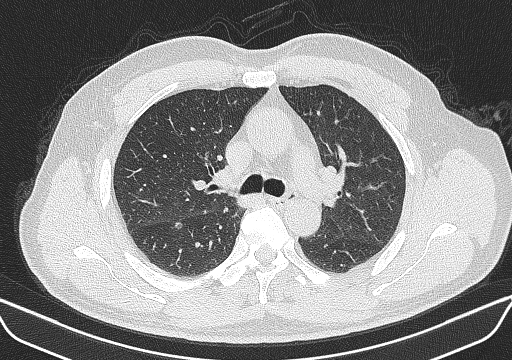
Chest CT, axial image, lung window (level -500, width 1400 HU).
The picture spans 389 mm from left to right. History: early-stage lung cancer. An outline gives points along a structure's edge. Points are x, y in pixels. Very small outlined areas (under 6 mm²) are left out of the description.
FINDINGS: Nodule in the right lung, surrounded by aerated lung, toward the back, about 7 by 7 mm in this plane. Its outline runs through (176, 221) (180, 221) (182, 223) (182, 226) (178, 229) (175, 227) (174, 224).
Conclusion: In keeping with the known early-stage lung cancer.